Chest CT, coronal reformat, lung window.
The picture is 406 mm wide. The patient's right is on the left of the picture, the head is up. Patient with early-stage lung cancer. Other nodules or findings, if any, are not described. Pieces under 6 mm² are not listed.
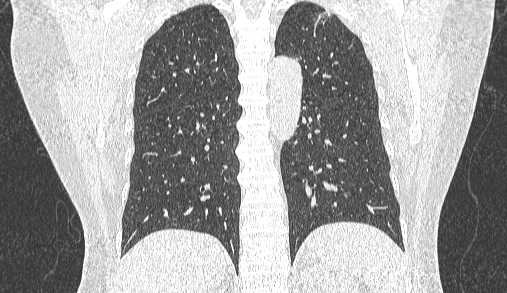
This plane shows a nodule in the upper left lung, about 18 x 15 mm. In keeping with the known early-stage lung cancer.